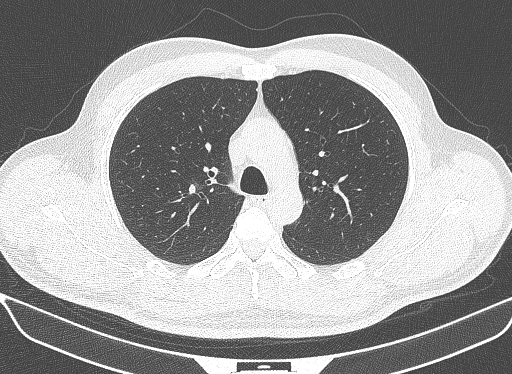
CT of the chest, axial image at the level of the upper lung zones, lung window (level -650, width 1500 HU).
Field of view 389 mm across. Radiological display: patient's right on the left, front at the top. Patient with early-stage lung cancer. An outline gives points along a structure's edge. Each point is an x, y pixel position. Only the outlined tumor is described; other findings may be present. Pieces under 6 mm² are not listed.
On this image: Nodule in the upper right lung, surrounded by aerated lung, about 12 by 9 mm in this plane. The tumor is larger on the slices above. Outline: (197, 180) (202, 183) (201, 185) (203, 188) (195, 192) (191, 191) (189, 188) (191, 186) (196, 187) (197, 185) (195, 182).